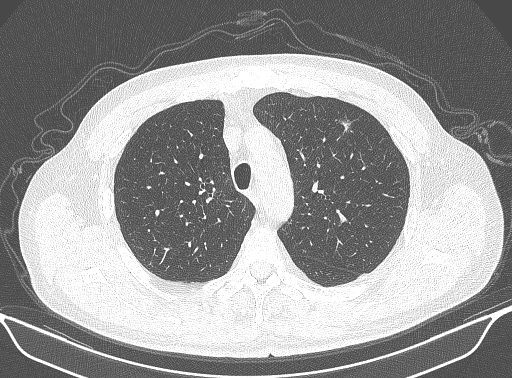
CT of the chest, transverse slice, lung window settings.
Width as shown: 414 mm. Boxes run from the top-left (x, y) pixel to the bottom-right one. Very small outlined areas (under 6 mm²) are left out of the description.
There is a nodule in the upper left lung, surrounded by aerated lung, anteriorly, measuring about 14 x 11 mm on this slice. Location on the image: (339, 118) to (353, 133). Primary lung cancer should be considered.